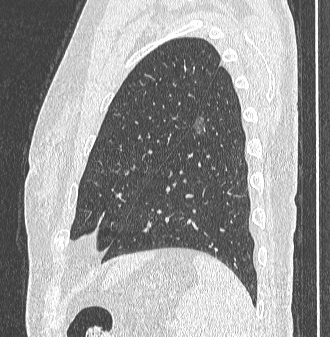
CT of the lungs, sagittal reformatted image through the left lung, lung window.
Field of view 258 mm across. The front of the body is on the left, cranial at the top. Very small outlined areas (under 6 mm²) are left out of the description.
On this image: Nodule within the mid left lung, with aerated lung around it, about 19 x 11 mm in this plane.
Impression: Concerning for primary lung cancer.